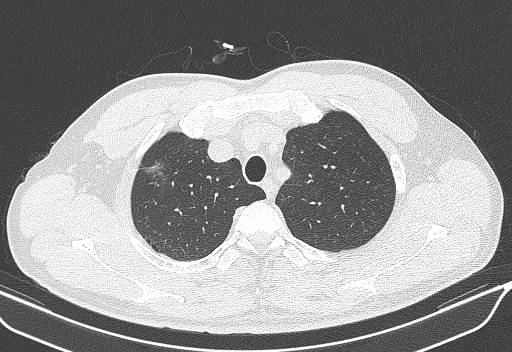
Thoracic CT, axial slice through the upper lungs, lung window.
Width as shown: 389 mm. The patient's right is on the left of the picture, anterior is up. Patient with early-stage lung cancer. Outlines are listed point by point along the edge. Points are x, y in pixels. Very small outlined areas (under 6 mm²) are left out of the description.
A nodule is seen in the upper right lung, surrounded by aerated lung; it measures about 15 x 13 mm here. Outline: (156, 161) (159, 162) (162, 166) (161, 168) (164, 171) (164, 175) (162, 177) (160, 176) (155, 177) (152, 173) (149, 174) (146, 171) (147, 168). This is the known early-stage lung cancer.